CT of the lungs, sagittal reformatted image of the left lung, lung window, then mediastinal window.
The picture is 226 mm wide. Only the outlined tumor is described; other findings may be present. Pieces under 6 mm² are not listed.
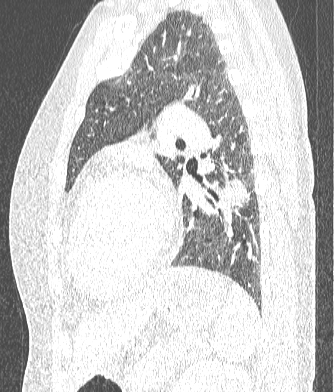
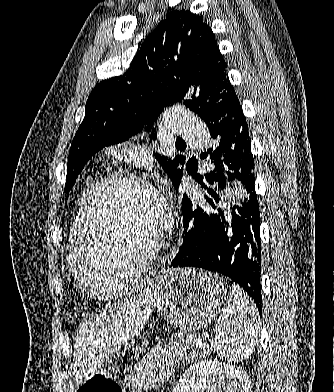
On this image: A solid lesion is seen in the lower left lung, posteriorly; it measures about 2.7 x 2.3 cm here. It has a median CT number of about 50 HU.
Conclusion: Primary lung cancer should be considered.